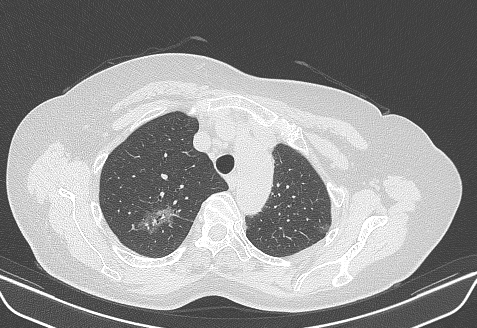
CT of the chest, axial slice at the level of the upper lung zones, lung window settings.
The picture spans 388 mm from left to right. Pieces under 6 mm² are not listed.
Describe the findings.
A mass is seen within the upper right lung, with aerated lung around it, posteriorly; it measures about 35 x 20 mm here. Concerning for primary lung cancer.